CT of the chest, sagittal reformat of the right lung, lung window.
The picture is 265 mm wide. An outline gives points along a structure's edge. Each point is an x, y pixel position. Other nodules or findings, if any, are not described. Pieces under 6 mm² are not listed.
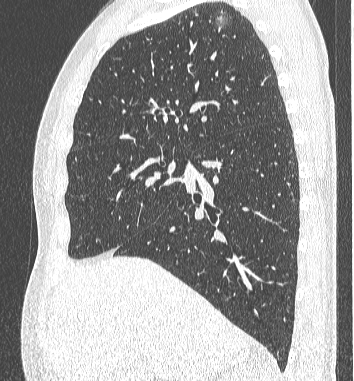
On this image: A nodule is seen within the upper right lung, with aerated lung around it; it measures about 16 by 13 mm here. Its outline runs through 224,12 227,12 229,16 233,17 232,22 229,22 227,26 215,26 216,13.
IMPRESSION: Suspicious for primary lung cancer.